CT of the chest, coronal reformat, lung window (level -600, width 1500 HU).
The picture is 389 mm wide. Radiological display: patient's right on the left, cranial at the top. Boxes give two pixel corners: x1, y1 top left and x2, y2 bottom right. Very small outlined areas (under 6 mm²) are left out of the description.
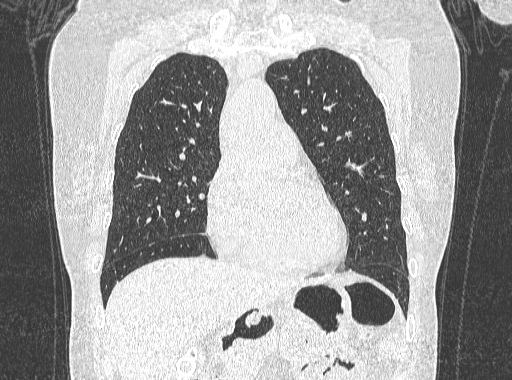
Description: There is a nodule within the mid left lung, with aerated lung around it, measuring about 8 x 7 mm on this plane. This plane passes near the tumor's edge. It lies within x1=344 y1=129 x2=352 y2=137.